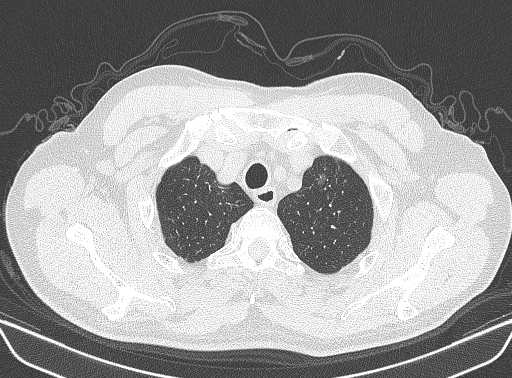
Chest CT, series of 5 axial images, cranial to caudal, lung window.
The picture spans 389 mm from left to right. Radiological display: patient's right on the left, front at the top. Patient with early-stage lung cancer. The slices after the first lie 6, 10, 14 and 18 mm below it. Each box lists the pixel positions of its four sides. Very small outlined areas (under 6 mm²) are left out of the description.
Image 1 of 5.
This slice shows a nodule in the upper left lung, surrounded by aerated lung, toward the front, about 12 x 9 mm. The tumor is larger on the slices below. Its bounding box is left=318, top=173, right=328, bottom=186.
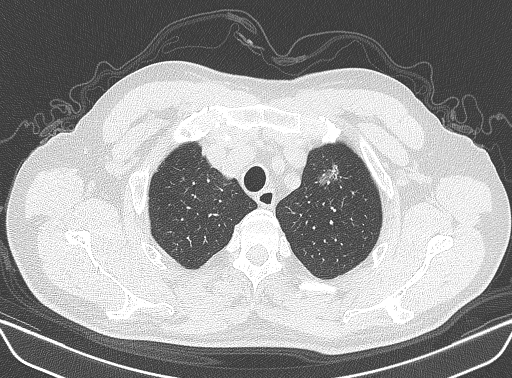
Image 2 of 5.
It measures about 22 by 13 mm on this slice. It lies within left=317, top=163, right=340, bottom=186.
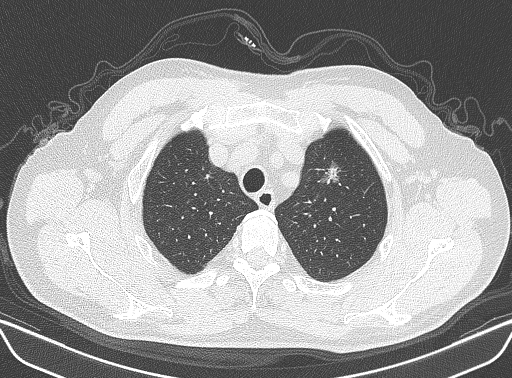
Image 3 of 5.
At this level it is about 2.0 x 1.4 cm. Position: left=319, top=162, right=339, bottom=184.
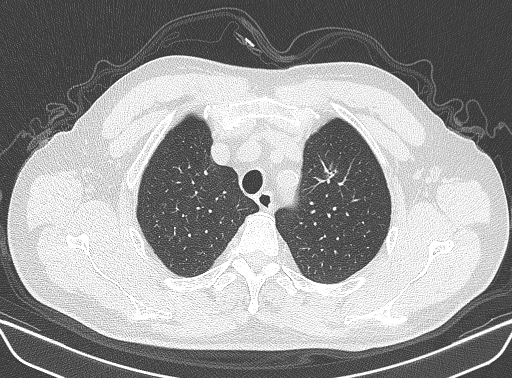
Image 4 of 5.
The nodule measures about 17 by 12 mm here. Location on the image: left=323, top=162, right=338, bottom=181.
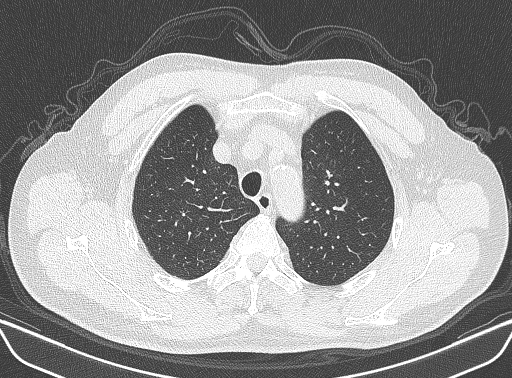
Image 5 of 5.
At this level it is about 11 by 7 mm. The tumor is larger on the slices above. Its bounding box is left=325, top=169, right=338, bottom=177.
Conclusion: Nodule measuring 22 x 13 mm on its widest slice and 19 mm from top to bottom, volume about 2.7 mL. In keeping with the known early-stage lung cancer.